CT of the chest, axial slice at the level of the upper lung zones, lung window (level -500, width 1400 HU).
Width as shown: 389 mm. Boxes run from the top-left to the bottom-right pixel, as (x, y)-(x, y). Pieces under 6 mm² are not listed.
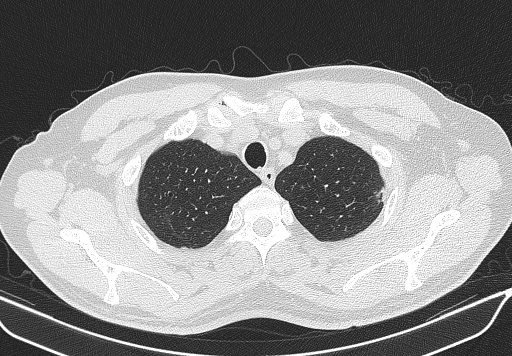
On this image: Nodule in the upper left lung, about 1.0 x 1.0 cm in this plane. It lies within (374, 190)-(385, 200).
Summary: Suspicious for primary lung cancer.